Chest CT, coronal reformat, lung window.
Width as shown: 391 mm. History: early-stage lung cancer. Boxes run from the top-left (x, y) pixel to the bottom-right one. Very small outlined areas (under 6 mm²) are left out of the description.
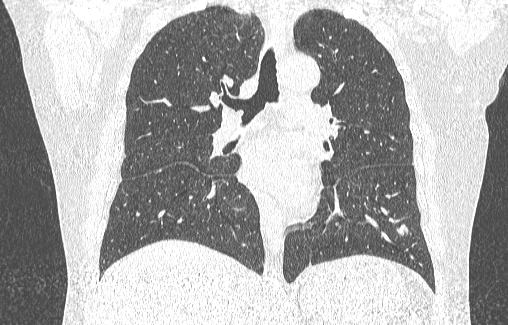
FINDINGS: There is a nodule in the lower left lung, surrounded by aerated lung, measuring about 10 x 9 mm on this plane. This plane passes near the tumor's edge. It lies within (397, 225) to (408, 234).